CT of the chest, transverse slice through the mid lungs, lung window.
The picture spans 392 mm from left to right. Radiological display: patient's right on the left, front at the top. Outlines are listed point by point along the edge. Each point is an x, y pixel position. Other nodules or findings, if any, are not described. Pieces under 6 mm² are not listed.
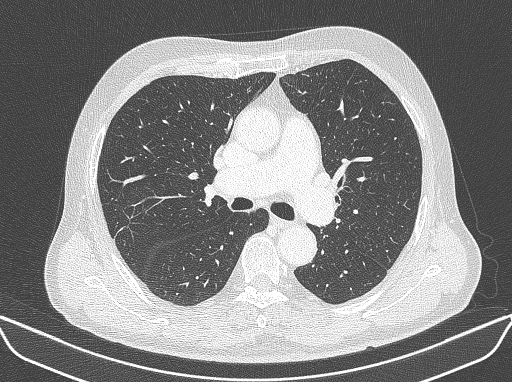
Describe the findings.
This slice shows a nodule within the mid right lung, with aerated lung around it, about 4 x 3 mm. This slice lies near the lower end of the tumor.
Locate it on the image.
Its edge follows (130, 215) (132, 215) (132, 218) (130, 218).